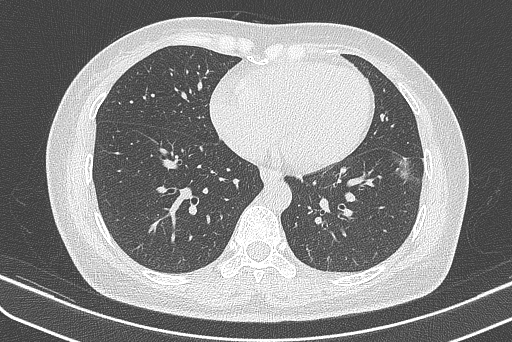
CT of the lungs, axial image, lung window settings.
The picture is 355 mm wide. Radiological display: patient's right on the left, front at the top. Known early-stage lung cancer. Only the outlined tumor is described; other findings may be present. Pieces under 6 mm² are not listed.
Nodule within the lower left lung, with aerated lung around it, about 19 x 13 mm in this plane. In keeping with the known early-stage lung cancer.